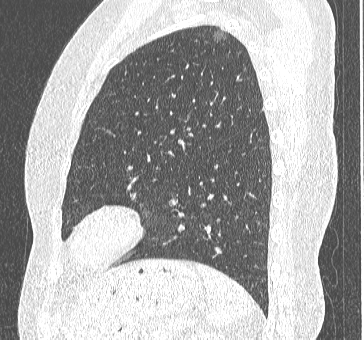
CT of the lungs, sagittal reconstruction of the left lung, lung window.
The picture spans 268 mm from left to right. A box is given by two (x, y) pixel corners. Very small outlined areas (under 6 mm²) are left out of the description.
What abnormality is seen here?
This plane shows a nodule in the upper left lung, posteriorly, about 13 by 11 mm. Concerning for primary lung cancer.
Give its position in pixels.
It lies within (213, 30)-(227, 41).